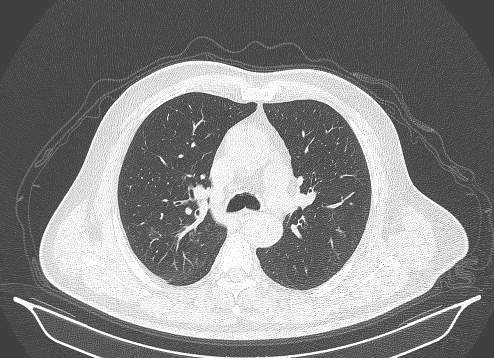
Thoracic CT, 5 axial slices from top to bottom, lung window.
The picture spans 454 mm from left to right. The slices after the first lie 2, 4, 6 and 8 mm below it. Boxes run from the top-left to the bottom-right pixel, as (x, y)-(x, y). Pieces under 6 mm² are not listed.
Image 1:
Pure ground-glass nodule within the right lung, with aerated lung around it, posteriorly, about 12 x 10 mm in this plane. Its bounding box is (149, 227)-(160, 239).
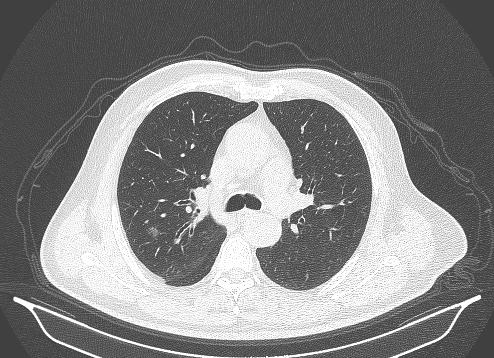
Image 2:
At this level it is about 13 by 10 mm. Position: (148, 227)-(159, 238).
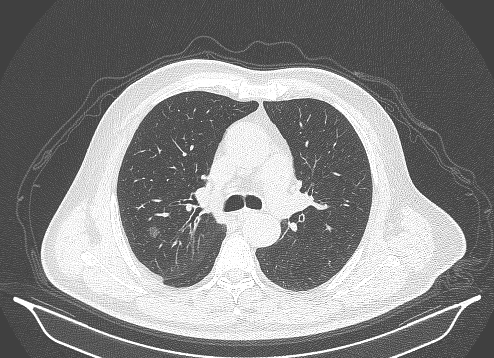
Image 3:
At this level it is about 12 x 11 mm. It lies within (148, 226)-(159, 237).
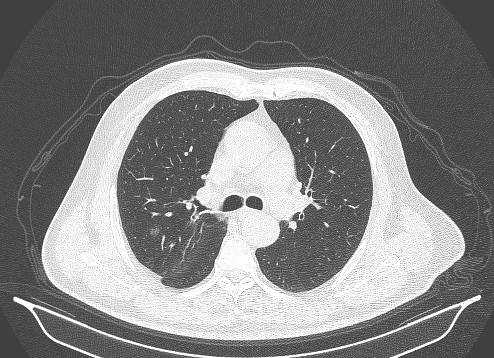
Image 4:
It measures about 12 by 11 mm on this slice. It lies within (149, 225)-(159, 237).
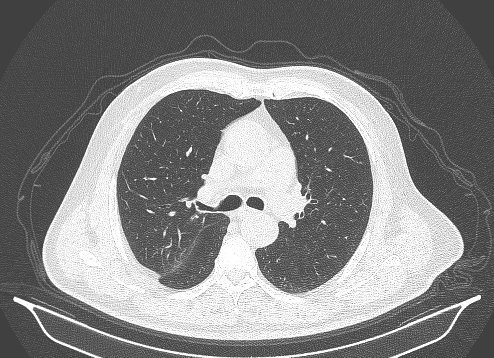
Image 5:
It measures about 10 by 9 mm on this slice. Location on the image: (150, 226)-(158, 236).
Conclusion: The ground-glass nodule measures 1.2 x 1.1 cm at its widest and spans 12 mm craniocaudally. Primary lung cancer should be considered.